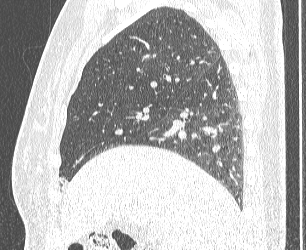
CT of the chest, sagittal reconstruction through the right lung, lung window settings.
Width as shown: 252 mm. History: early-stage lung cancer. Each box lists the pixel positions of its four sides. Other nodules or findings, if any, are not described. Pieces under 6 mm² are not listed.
On this image: This plane shows a nodule in the upper right lung, surrounded by aerated lung, about 13 x 8 mm. This plane passes near the tumor's edge. Location on the image: left=140, top=53, right=154, bottom=62.